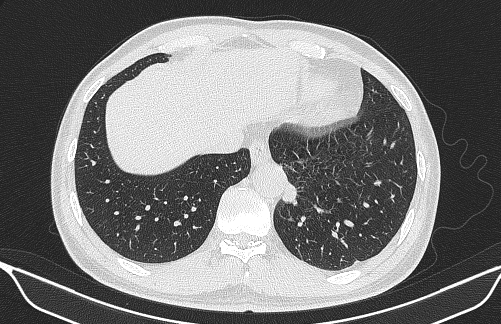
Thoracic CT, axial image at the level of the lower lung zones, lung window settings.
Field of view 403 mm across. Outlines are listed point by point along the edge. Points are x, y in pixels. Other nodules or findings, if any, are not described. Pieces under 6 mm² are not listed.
Description: A solid nodule is seen in the lower left lung; it measures about 18 x 15 mm here. Its edge follows (289, 183) (296, 186) (297, 188) (296, 190) (297, 191) (296, 194) (297, 201) (294, 204) (290, 202) (287, 203) (283, 201) (282, 199) (283, 197) (282, 195) (284, 192) (284, 186).
Summary: Concerning for primary lung cancer.